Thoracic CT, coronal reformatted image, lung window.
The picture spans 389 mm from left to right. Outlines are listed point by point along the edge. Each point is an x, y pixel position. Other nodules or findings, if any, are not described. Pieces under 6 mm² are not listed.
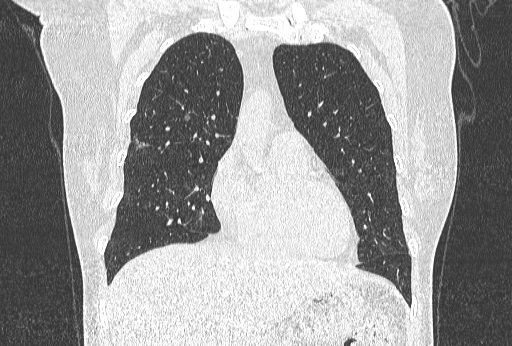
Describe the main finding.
A nodule is seen in the mid right lung, surrounded by aerated lung; it measures about 1.4 x 1.2 cm here. Concerning for primary lung cancer.
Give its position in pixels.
Its outline runs through (136, 134) (141, 138) (142, 141) (149, 142) (149, 145) (146, 147) (146, 149) (139, 150) (134, 145).